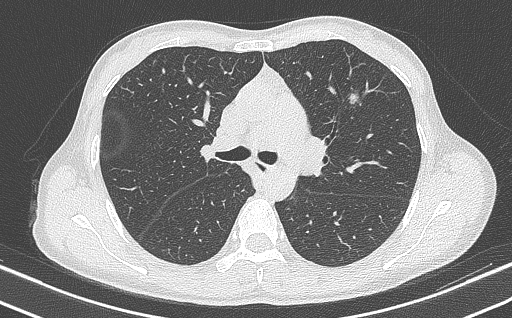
Chest CT, axial image, lung window.
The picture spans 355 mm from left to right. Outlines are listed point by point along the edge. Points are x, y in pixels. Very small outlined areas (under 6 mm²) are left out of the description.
Description: This slice shows a nodule within the left lung, with aerated lung around it, toward the front, about 1.3 x 1.1 cm. Its outline runs through 352,91 358,91 360,95 365,94 365,98 363,98 359,104 352,105 348,99 348,95.
Impression: Suspicious for primary lung cancer.